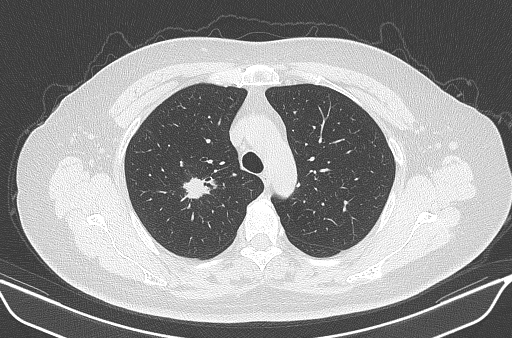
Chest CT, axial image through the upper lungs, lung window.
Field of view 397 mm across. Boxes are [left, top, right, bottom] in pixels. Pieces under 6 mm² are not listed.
Solid nodule within the upper right lung, with aerated lung around it, about 2.2 x 1.8 cm in this plane. Location on the image: [183, 178, 209, 199]. Primary lung cancer should be considered.